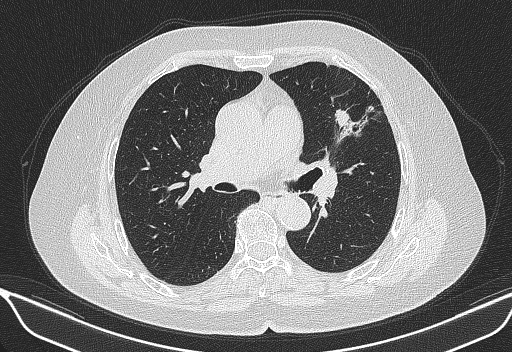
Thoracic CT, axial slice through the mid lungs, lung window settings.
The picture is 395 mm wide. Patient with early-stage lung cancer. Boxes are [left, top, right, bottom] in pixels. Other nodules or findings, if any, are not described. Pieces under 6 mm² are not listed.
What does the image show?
This slice shows a solid nodule within the mid left lung, with aerated lung around it, anteriorly, about 23 x 14 mm. In keeping with the known early-stage lung cancer.
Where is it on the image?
Position: [334, 108, 354, 136].